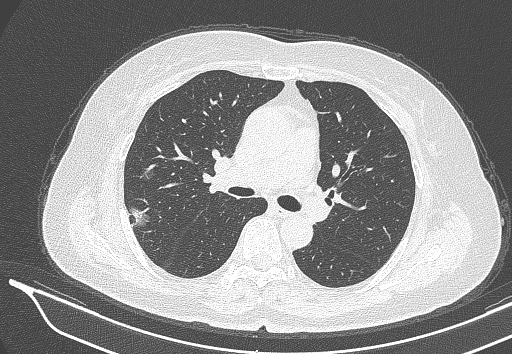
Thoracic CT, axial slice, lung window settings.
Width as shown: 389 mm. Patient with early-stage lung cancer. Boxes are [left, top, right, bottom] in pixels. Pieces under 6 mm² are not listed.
Nodule in the mid right lung, about 2.0 x 1.4 cm in this plane. Position: [127, 207, 149, 227]. In keeping with the known early-stage lung cancer.